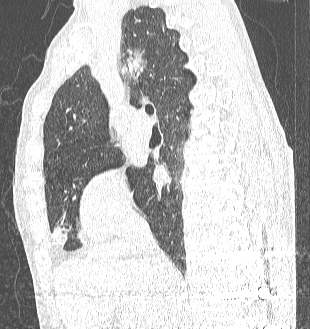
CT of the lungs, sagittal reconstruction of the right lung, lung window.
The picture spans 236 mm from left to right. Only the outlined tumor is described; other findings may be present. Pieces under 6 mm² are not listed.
There is a nodule in the upper right lung, measuring about 2.6 x 1.8 cm on this plane. Primary lung cancer should be considered.